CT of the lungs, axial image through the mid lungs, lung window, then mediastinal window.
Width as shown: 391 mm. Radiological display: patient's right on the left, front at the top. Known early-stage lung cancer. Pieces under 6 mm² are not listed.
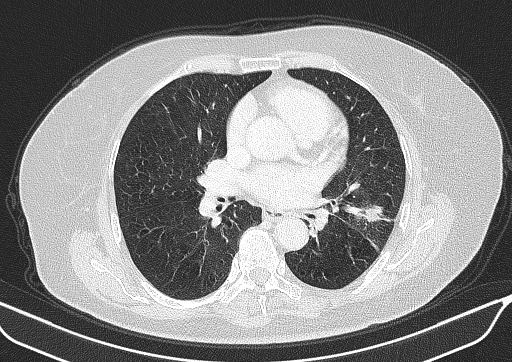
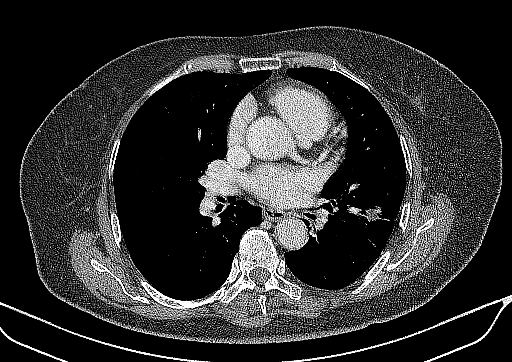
Findings: This slice shows a solid nodule within the mid left lung, with aerated lung around it, about 26 x 15 mm.
IMPRESSION: This is the known early-stage lung cancer.